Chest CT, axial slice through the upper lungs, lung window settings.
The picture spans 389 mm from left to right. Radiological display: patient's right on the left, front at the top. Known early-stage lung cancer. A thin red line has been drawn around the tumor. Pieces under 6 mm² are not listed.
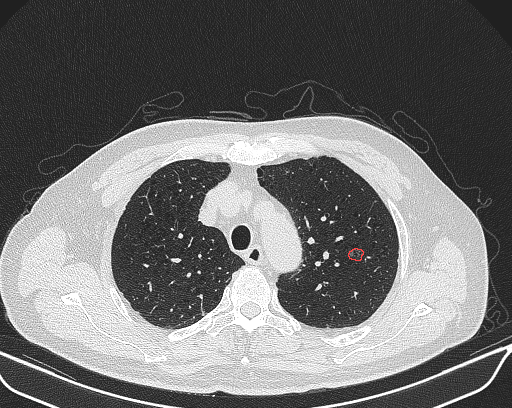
FINDINGS: A nodule is seen in the upper left lung, surrounded by aerated lung; it measures about 11 x 9 mm here.
Impression: In keeping with the known early-stage lung cancer.